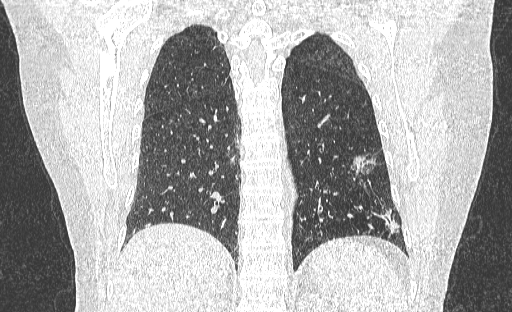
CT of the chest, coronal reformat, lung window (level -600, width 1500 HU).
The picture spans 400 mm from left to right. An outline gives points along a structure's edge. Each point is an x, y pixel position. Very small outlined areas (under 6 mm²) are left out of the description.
FINDINGS: Lesion in the lower left lung, surrounded by aerated lung, about 2.2 x 1.7 cm in this plane. Outline: 362,155 367,156 369,159 374,157 376,159 376,167 374,169 371,169 369,172 365,174 351,171 350,166 352,164 354,157.
Impression: Concerning for primary lung cancer.